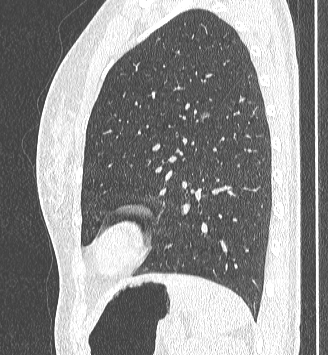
CT of the lungs, sagittal reconstruction of the left lung, lung window.
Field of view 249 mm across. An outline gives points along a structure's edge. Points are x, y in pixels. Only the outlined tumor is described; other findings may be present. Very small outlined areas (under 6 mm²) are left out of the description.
There is a nodule within the left lung, with aerated lung around it, measuring about 9 by 8 mm on this plane. Its edge follows (206, 112) (209, 113) (208, 120) (201, 121) (200, 116) (202, 113). Primary lung cancer should be considered.